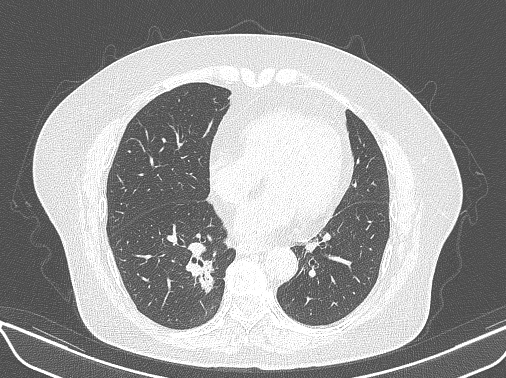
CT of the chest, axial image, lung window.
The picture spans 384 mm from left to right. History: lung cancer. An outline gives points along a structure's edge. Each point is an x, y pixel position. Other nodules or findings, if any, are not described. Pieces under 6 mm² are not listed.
{"findings": "Solid lesion within the right lung, posteriorly, about 28 x 20 mm in this plane.", "position": "207,260 211,261 212,267 215,271 210,275 210,277 214,280 213,289 205,291 200,284 198,285 196,283 196,281 200,278 197,277 194,279 192,277 193,275 185,268 189,262 200,265.", "impression": "This is the known lung cancer."}